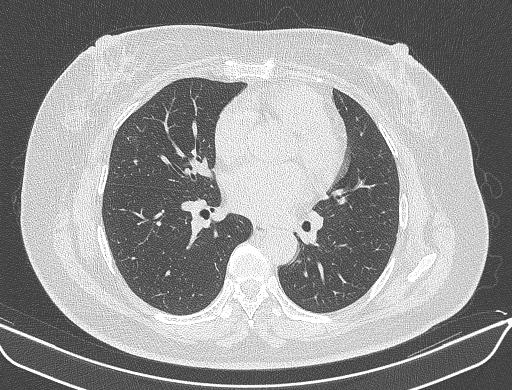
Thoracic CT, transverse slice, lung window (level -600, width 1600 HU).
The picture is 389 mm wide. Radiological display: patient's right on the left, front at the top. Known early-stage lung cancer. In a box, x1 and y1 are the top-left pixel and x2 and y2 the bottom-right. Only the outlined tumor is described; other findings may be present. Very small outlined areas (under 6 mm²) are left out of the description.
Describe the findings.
Nodule in the mid right lung, surrounded by aerated lung, anteriorly, about 9 x 6 mm in this plane. The tumor is larger on the slices above.
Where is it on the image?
It lies within x1=129 y1=136 x2=138 y2=143.